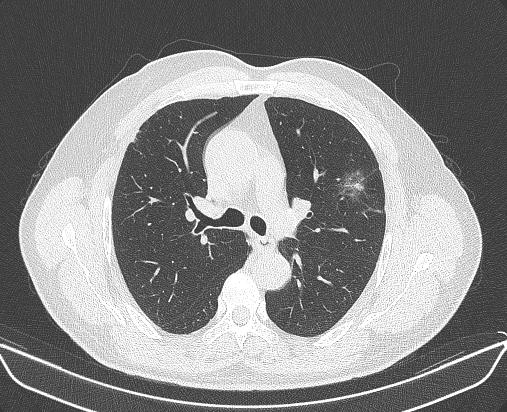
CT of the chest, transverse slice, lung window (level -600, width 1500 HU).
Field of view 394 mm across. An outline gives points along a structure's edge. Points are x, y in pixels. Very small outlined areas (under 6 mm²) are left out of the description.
Findings: A lesion is seen in the left lung, surrounded by aerated lung; it measures about 2.9 x 2.3 cm here. Its outline runs through 347,169 364,169 366,171 365,175 369,178 369,180 363,185 365,191 360,193 353,201 342,198 341,193 338,190 341,186 339,183 346,175 345,170.
Summary: Suspicious for primary lung cancer.